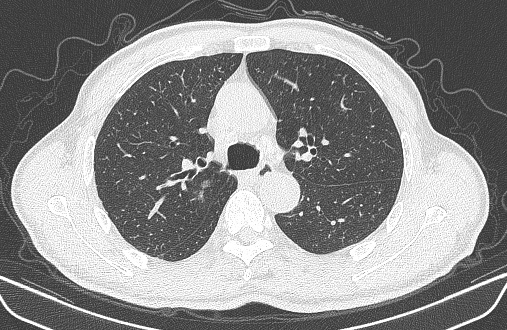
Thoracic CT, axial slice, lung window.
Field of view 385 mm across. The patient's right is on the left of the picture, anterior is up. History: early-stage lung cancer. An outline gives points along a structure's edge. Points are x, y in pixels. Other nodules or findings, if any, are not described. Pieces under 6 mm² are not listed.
Findings: There is a nodule within the right lung, measuring about 21 by 12 mm on this slice. Outline: 210,179 213,180 214,183 213,185 208,186 204,190 205,192 204,202 199,202 198,199 195,199 194,191 200,187 203,181.
Conclusion: In keeping with the known early-stage lung cancer.